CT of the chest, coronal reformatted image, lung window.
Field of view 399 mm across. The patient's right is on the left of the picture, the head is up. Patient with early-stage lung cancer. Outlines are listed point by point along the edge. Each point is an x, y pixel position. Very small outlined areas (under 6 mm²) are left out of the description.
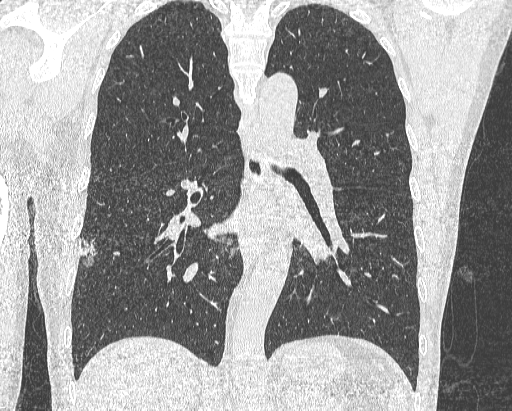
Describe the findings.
This plane shows a nodule in the lower right lung, about 2.5 x 1.6 cm. This is the known early-stage lung cancer.
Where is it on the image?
Its outline runs through 92,237 95,237 100,250 92,266 85,266 83,259 79,258 79,253 81,252 81,246 84,245 85,241 90,240.